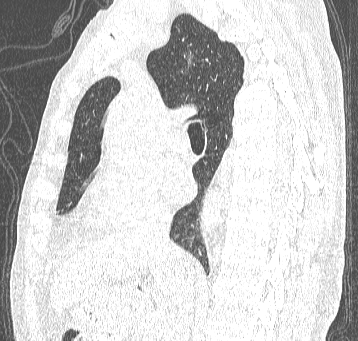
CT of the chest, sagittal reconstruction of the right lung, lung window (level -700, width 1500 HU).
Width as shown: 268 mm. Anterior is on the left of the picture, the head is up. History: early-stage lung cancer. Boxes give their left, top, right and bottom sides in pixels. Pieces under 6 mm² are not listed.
{"findings": "This plane shows a nodule in the upper right lung, about 1.9 x 1.2 cm.", "position": "Its bounding box is left=176, top=52, right=194, bottom=75.", "impression": "In keeping with the known early-stage lung cancer."}